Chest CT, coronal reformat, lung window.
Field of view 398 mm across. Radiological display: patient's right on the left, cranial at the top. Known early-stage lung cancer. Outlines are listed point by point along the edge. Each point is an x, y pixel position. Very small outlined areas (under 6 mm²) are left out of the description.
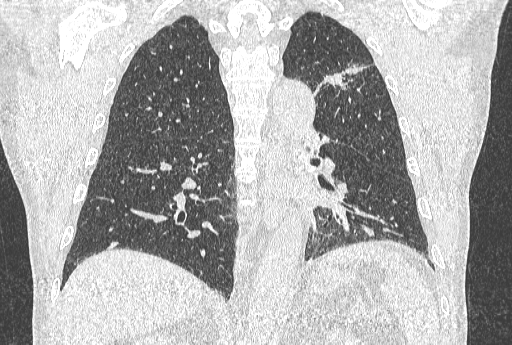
Findings: There is a mass within the upper left lung, with aerated lung around it, measuring about 32 by 20 mm on this plane. Outline: 348,67 353,67 355,70 356,68 359,68 360,71 356,72 354,70 347,76 347,79 352,81 352,83 346,92 341,92 339,86 333,86 331,83 326,86 322,85 322,80 328,73 330,75 334,72 339,73.
Conclusion: This is the known early-stage lung cancer.